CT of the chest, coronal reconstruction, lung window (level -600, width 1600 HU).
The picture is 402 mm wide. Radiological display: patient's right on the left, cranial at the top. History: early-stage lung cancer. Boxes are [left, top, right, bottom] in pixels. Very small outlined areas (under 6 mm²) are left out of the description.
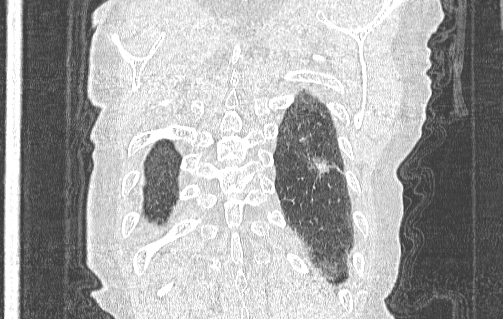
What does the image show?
A nodule is seen within the left lung, with aerated lung around it; it measures about 16 by 15 mm here. This is the known early-stage lung cancer.
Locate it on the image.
Location on the image: [312, 158, 327, 176].